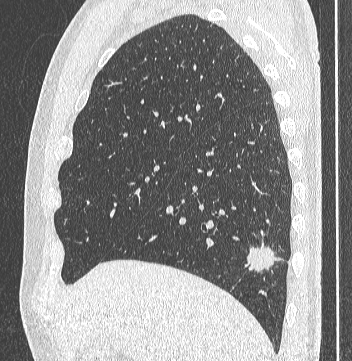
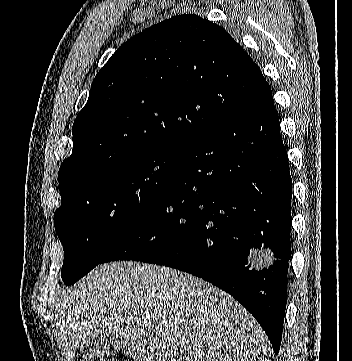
CT of the lungs, sagittal reformatted image of the right lung, shown in a lung window and a soft-tissue window.
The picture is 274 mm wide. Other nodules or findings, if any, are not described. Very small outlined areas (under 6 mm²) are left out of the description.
A solid nodule is seen in the lower right lung, surrounded by aerated lung, toward the back; it measures about 26 x 22 mm here. Suspicious for primary lung cancer.